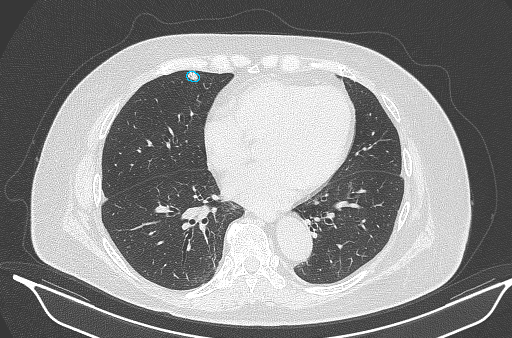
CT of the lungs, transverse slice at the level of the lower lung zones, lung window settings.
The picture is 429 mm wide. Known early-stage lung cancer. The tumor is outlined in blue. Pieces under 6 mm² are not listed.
A solid nodule is seen in the lower right lung, anteriorly; it measures about 10 x 8 mm here. In keeping with the known early-stage lung cancer.